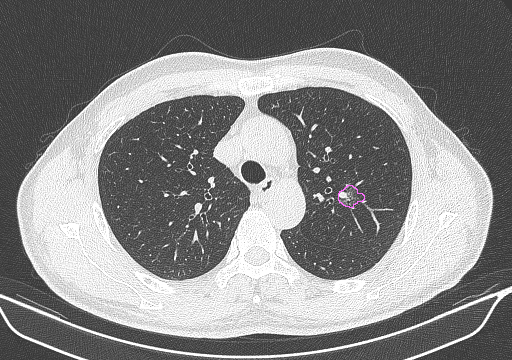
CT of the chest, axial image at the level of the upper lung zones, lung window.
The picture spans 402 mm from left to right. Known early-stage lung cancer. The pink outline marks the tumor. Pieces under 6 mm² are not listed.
Description: There is a lesion in the upper left lung, surrounded by aerated lung, measuring about 2.0 x 1.6 cm on this slice.
Impression: In keeping with the known early-stage lung cancer.